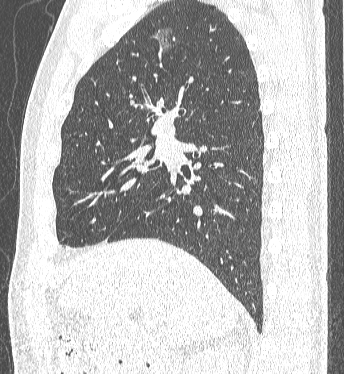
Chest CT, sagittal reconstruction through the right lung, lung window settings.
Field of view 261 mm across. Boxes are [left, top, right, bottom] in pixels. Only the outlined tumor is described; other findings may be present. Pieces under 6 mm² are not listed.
Findings: This plane shows a nodule within the upper right lung, with aerated lung around it, about 22 by 14 mm. Position: [156, 26, 174, 53].
IMPRESSION: Concerning for primary lung cancer.